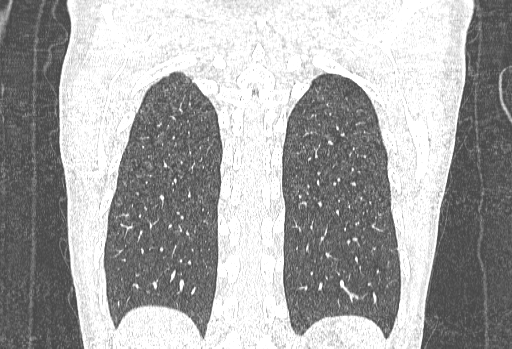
CT of the lungs, coronal reformatted image, lung window settings.
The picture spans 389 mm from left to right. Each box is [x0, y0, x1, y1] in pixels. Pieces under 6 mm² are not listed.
Findings: This plane shows a nodule in the upper right lung, about 10 x 6 mm. This plane passes near the tumor's edge. Position: [181, 75, 188, 87].